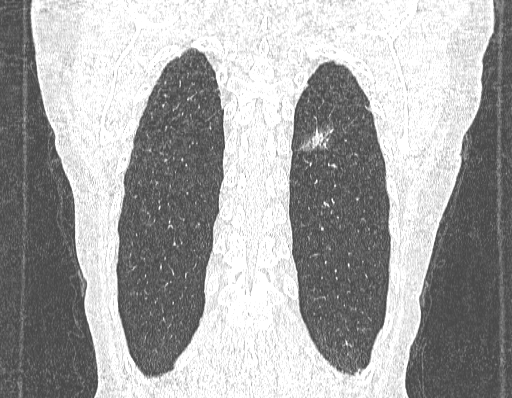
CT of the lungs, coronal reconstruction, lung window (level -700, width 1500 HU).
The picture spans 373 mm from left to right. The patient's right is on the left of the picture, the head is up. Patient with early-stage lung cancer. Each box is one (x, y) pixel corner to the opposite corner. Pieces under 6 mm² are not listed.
Findings: Nodule within the mid left lung, with aerated lung around it, about 2.8 x 1.9 cm in this plane. Location on the image: (301, 126) to (332, 154).
Summary: In keeping with the known early-stage lung cancer.